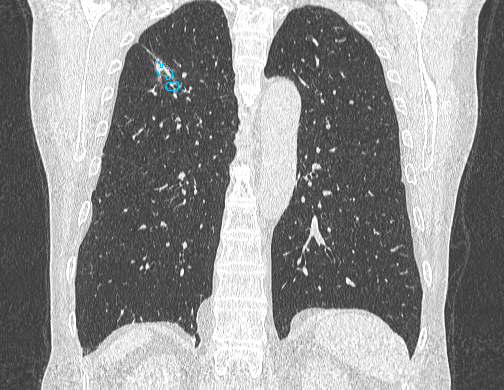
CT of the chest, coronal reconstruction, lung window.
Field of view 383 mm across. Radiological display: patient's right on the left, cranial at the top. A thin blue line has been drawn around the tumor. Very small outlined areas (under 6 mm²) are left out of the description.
On this image: Two separate areas of tumor are outlined on this plane. The tumor lies in the upper right lung, surrounded by aerated lung. Part 1 measures about 16 by 8 mm. Part 2 measures about 9 x 8 mm.
Impression: Suspicious for primary lung cancer.